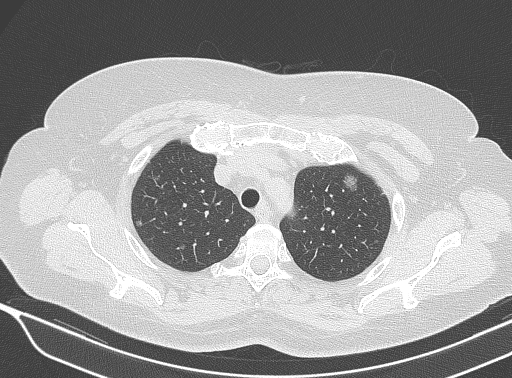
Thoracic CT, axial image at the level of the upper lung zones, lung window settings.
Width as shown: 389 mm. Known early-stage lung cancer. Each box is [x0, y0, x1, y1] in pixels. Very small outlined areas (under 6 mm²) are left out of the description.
There is a nodule in the upper left lung, surrounded by aerated lung, measuring about 16 x 12 mm on this slice. It lies within [343, 176, 360, 191]. In keeping with the known early-stage lung cancer.